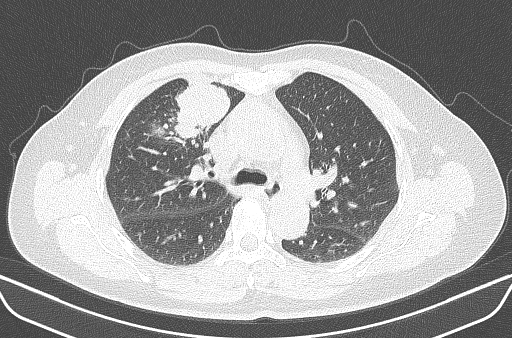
CT of the chest, axial image, lung window.
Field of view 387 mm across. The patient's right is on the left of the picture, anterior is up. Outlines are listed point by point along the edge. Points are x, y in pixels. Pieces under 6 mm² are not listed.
FINDINGS: There is a solid mass in the right lung, toward the front, measuring about 54 by 41 mm on this slice. Its edge follows 196,79 213,80 210,83 212,85 225,91 229,106 220,119 209,123 208,128 203,127 202,132 188,137 183,143 185,139 177,132 176,134 174,129 178,123 176,111 180,111 175,97 177,98.
Conclusion: Primary lung cancer should be considered.